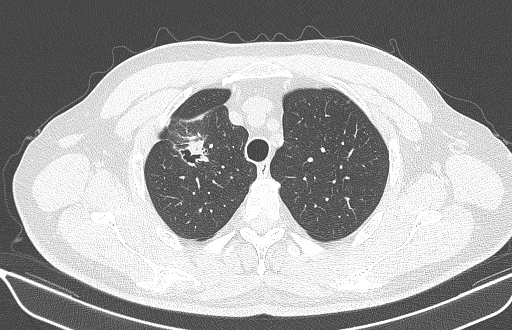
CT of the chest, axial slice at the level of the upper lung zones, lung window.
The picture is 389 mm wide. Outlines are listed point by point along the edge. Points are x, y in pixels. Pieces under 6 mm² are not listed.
On this image: There is a mass within the upper right lung, with aerated lung around it, measuring about 33 by 27 mm on this slice. Its edge follows (199, 126) (204, 128) (202, 133) (205, 140) (203, 145) (208, 150) (207, 161) (205, 163) (201, 162) (189, 167) (177, 154) (177, 143) (189, 129) (197, 128).
Impression: Suspicious for primary lung cancer.